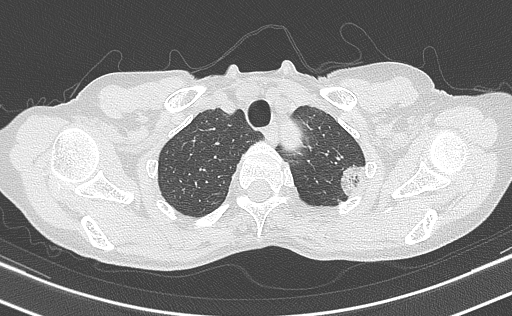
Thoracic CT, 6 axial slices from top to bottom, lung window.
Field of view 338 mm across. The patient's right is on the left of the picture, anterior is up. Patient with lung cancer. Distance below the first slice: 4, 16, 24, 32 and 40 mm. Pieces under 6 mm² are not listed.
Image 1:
Lesion in the upper left lung, about 23 by 17 mm in this plane. This slice lies near the upper end of the tumor.
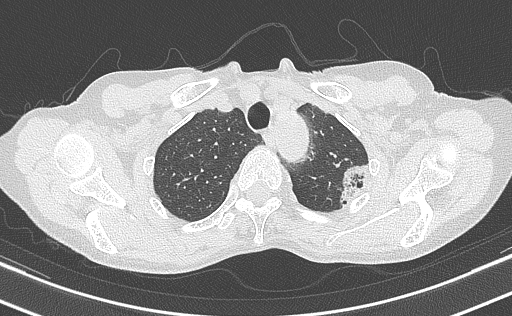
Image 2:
It measures about 29 by 19 mm on this slice.
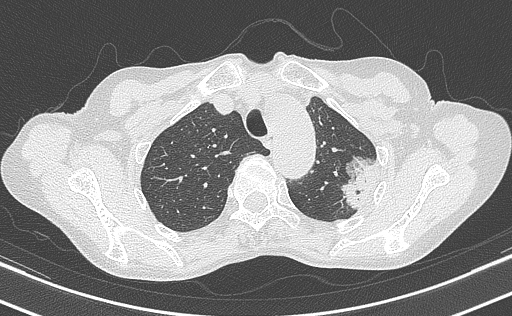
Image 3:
It measures about 38 x 28 mm on this slice.
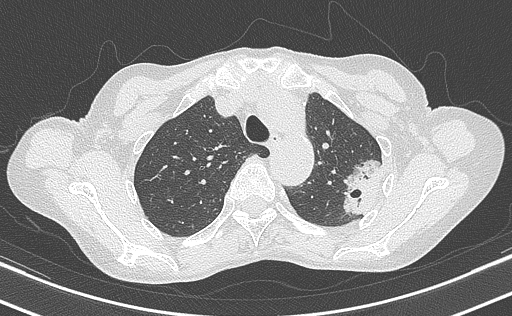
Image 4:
It measures about 44 by 30 mm on this slice.
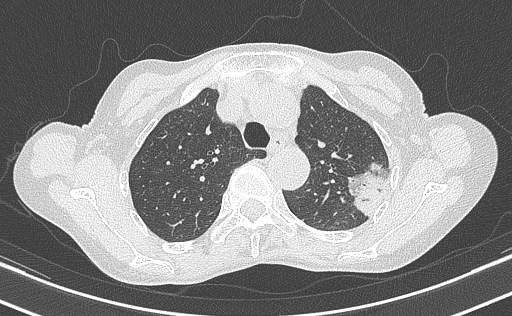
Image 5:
It measures about 3.5 x 2.8 cm on this slice.
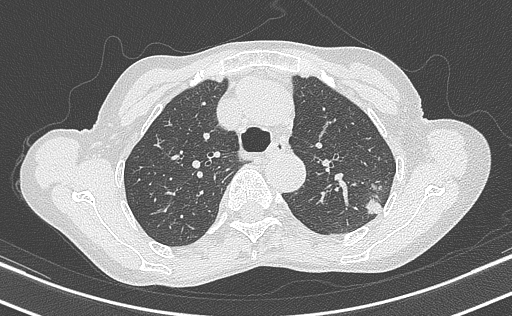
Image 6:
There is a lesion in the left lung, posteriorly, measuring about 22 x 18 mm on this slice. The tumor is larger on the slices above.
Summary: The solid mass measures 44 x 30 mm at its widest and spans 51 mm craniocaudally. In keeping with the known lung cancer.